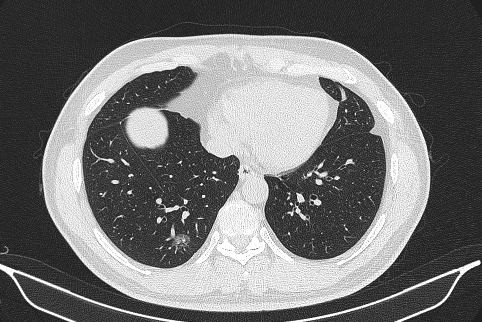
CT of the lungs, transverse slice, lung window.
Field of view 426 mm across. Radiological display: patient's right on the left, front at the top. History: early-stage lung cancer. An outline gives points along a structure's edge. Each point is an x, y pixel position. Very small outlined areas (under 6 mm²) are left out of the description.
Description: There is a nodule in the lower right lung, surrounded by aerated lung, toward the back, measuring about 1.9 x 1.5 cm on this slice. Its edge follows (181, 233) (189, 235) (190, 238) (186, 248) (179, 250) (171, 245) (170, 242) (174, 238) (175, 235).
Conclusion: This is the known early-stage lung cancer.